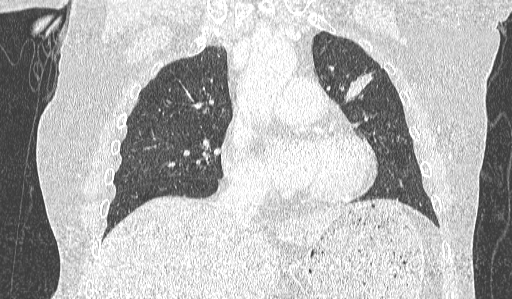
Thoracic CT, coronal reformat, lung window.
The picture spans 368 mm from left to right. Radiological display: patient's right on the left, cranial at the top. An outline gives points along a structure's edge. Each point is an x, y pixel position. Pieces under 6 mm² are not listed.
FINDINGS: There is a lesion in the left lung, measuring about 13 by 9 mm on this plane. This plane passes near the tumor's edge. Outline: (363, 72) (368, 75) (369, 80) (364, 84) (362, 84) (360, 87) (355, 87) (353, 84) (354, 79) (357, 78).